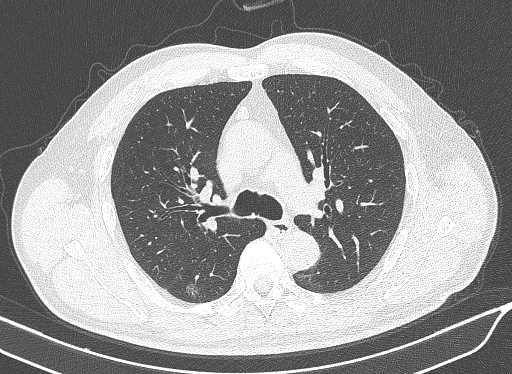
Thoracic CT, transverse slice, lung window (level -650, width 1500 HU).
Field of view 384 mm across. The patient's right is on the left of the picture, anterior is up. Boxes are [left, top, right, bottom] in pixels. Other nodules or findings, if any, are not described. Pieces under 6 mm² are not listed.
- Findings: There is a nodule in the right lung, surrounded by aerated lung, posteriorly, measuring about 14 x 11 mm on this slice.
- Position: [185, 281, 200, 298].
- Impression: Concerning for primary lung cancer.